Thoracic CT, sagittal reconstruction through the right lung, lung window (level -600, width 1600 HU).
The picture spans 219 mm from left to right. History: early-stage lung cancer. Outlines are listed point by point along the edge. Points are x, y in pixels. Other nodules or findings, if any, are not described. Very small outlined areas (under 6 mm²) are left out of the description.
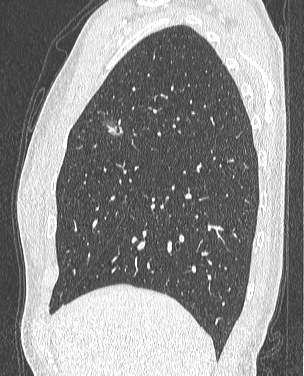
On this image: A nodule is seen within the right lung, with aerated lung around it; it measures about 17 x 14 mm here. Its edge follows 109,118 116,120 117,123 123,129 123,133 119,134 118,137 113,137 112,135 111,137 110,135 106,135 104,132 108,130 105,124 105,120 108,120.
IMPRESSION: In keeping with the known early-stage lung cancer.